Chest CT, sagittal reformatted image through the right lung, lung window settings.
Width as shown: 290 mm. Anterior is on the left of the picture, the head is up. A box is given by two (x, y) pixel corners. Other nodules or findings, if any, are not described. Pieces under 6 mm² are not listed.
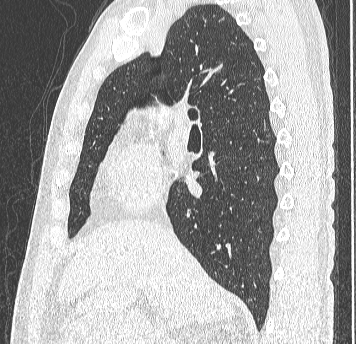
FINDINGS: Nodule within the upper right lung, with aerated lung around it, about 12 x 8 mm in this plane. Position: (215, 61)-(223, 74).
Conclusion: Suspicious for primary lung cancer.